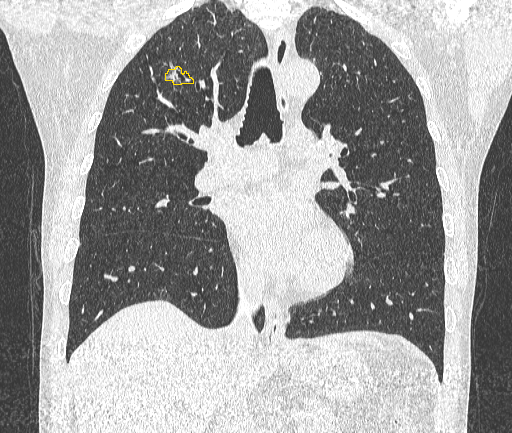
CT of the lungs, coronal reformat, lung window.
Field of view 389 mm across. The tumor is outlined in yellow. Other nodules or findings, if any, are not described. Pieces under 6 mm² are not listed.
Nodule in the upper right lung, surrounded by aerated lung, about 21 by 13 mm in this plane. Primary lung cancer should be considered.